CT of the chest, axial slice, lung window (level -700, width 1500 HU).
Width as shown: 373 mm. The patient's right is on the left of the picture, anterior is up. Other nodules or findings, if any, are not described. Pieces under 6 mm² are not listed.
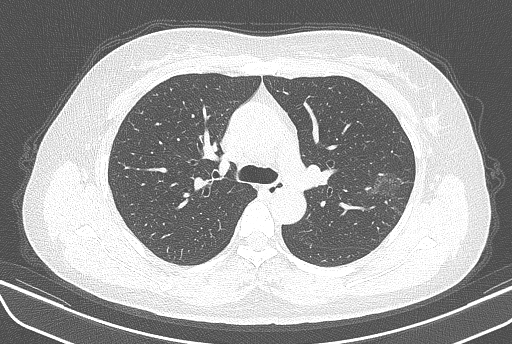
This slice shows a lesion within the left lung, with aerated lung around it, about 2.3 x 2.0 cm. Suspicious for primary lung cancer.